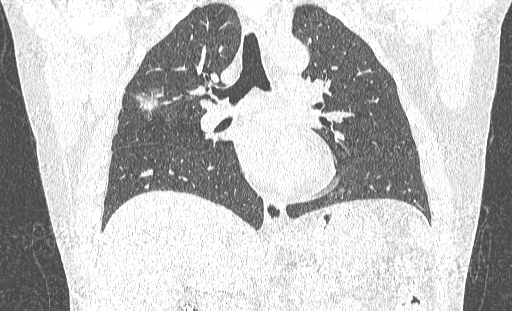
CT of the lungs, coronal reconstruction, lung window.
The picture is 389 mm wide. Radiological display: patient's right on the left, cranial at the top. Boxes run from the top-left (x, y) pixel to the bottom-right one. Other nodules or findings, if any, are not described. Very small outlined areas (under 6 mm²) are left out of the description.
{"findings": "Nodule within the mid right lung, with aerated lung around it, about 24 x 22 mm in this plane.", "position": "It lies within (133, 88) to (161, 114).", "impression": "Concerning for primary lung cancer."}